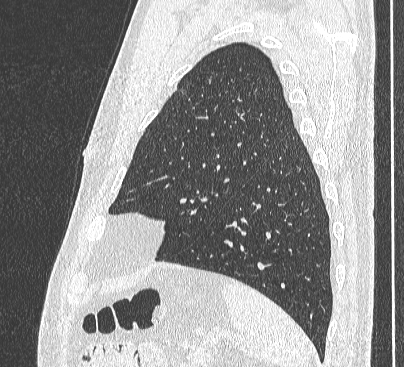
Thoracic CT, sagittal reconstruction of the left lung, lung window.
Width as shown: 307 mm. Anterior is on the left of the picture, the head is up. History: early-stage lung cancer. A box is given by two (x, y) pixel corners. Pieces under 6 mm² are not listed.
There is a nodule within the upper left lung, with aerated lung around it, toward the front, measuring about 8 x 5 mm on this plane. Only the margin of the tumor lies in this plane. Location on the image: (180, 88)-(187, 96).